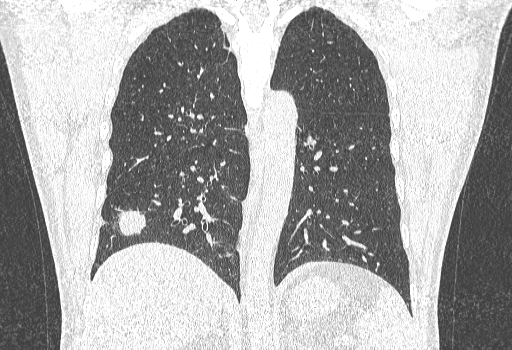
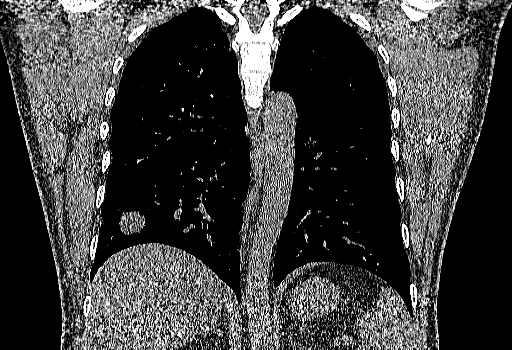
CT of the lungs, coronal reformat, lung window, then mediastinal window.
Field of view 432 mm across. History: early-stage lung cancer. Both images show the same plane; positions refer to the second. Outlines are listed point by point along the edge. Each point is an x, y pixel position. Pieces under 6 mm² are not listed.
A solid lesion is seen within the lower right lung, with aerated lung around it; it measures about 2.6 x 2.2 cm here. Outline: 122,212 141,212 144,213 145,221 138,230 138,232 135,232 132,236 128,236 126,234 123,235 121,232 121,213. In keeping with the known early-stage lung cancer.